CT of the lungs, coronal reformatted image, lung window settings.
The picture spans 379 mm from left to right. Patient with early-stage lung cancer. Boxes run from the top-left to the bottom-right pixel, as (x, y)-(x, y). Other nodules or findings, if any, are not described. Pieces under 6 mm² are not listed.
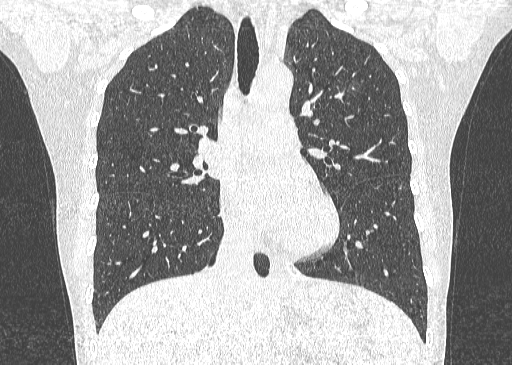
Nodule in the upper left lung, surrounded by aerated lung, about 1.4 x 1.1 cm in this plane. Its bounding box is (347, 78)-(362, 92). In keeping with the known early-stage lung cancer.